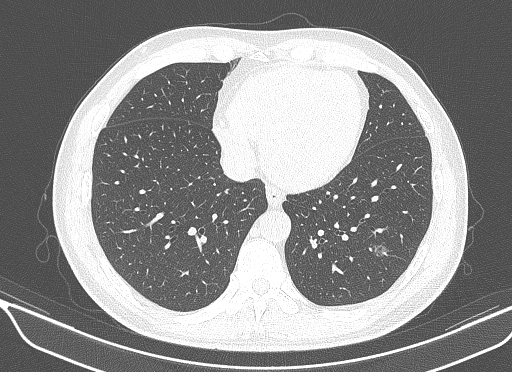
CT of the lungs, axial slice through the lower lungs, lung window.
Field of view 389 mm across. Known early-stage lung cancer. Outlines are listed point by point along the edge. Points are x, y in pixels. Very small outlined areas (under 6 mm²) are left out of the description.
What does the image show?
There is a nodule in the lower left lung, surrounded by aerated lung, toward the back, measuring about 1.3 x 1.1 cm on this slice. In keeping with the known early-stage lung cancer.
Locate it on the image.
Its outline runs through (376, 245) (382, 245) (383, 247) (385, 246) (387, 248) (388, 251) (385, 257) (380, 257) (372, 253) (372, 249).